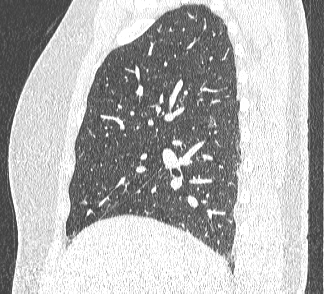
CT of the chest, sagittal reformatted image through the right lung, lung window (level -650, width 1500 HU).
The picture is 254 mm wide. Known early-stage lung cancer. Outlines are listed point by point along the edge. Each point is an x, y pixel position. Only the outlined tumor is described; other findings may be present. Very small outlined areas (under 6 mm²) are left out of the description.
Nodule in the mid right lung, surrounded by aerated lung, posteriorly, about 12 by 9 mm in this plane. Outline: (205, 117) (210, 117) (211, 119) (214, 119) (216, 121) (216, 125) (214, 128) (210, 129) (208, 127) (205, 122). This is the known early-stage lung cancer.